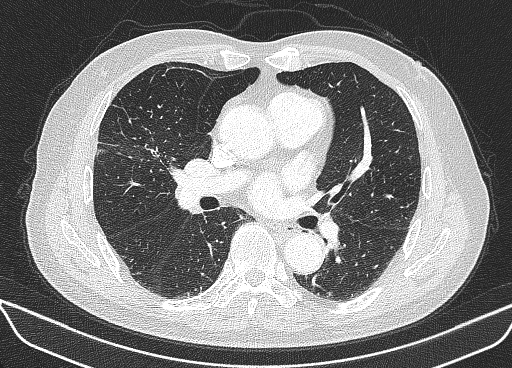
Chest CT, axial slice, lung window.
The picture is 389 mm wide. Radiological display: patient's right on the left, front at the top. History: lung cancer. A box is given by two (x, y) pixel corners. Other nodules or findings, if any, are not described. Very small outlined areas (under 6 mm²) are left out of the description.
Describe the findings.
This slice shows a lesion in the mid right lung, about 8 x 8 mm. This slice lies near the upper end of the tumor.
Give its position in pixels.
Position: (169, 170)-(177, 179).